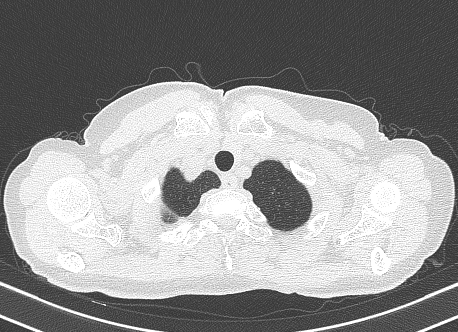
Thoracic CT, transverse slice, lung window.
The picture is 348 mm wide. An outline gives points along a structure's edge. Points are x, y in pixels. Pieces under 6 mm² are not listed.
On this image: A lesion is seen within the upper left lung, with aerated lung around it; it measures about 8 by 8 mm here. The tumor is larger on the slices below. Its outline runs through 271,186 276,187 277,189 276,193 274,194 269,193 268,189.